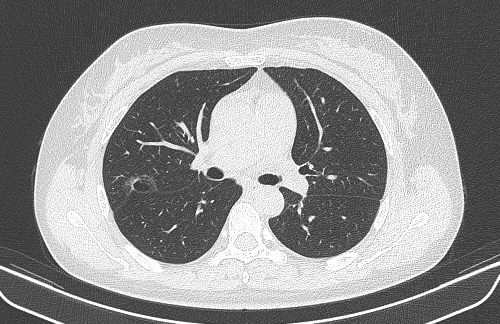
Thoracic CT, axial slice, lung window (level -600, width 1500 HU).
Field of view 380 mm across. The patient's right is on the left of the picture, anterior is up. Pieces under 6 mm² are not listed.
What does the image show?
Nodule in the mid right lung, surrounded by aerated lung, about 26 by 10 mm in this plane. Concerning for primary lung cancer.